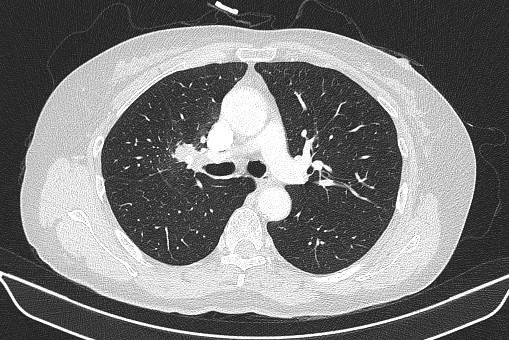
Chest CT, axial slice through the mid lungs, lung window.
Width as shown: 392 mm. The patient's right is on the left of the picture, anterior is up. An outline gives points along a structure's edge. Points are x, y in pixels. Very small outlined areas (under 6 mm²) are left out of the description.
Findings: A lesion is seen in the mid right lung; it measures about 9 x 6 mm here. This slice lies near the lower end of the tumor. Its outline runs through (182, 141) (186, 141) (188, 145) (186, 147) (182, 147) (178, 145) (178, 143).